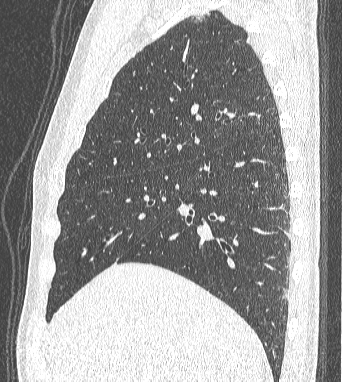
CT of the lungs, sagittal reconstruction of the right lung, lung window settings.
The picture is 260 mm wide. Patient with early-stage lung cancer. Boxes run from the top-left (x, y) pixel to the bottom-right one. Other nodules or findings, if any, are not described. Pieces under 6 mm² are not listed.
Description: There is a nodule in the upper right lung, measuring about 12 x 10 mm on this plane. Location on the image: (191, 12) to (205, 24).
Conclusion: In keeping with the known early-stage lung cancer.